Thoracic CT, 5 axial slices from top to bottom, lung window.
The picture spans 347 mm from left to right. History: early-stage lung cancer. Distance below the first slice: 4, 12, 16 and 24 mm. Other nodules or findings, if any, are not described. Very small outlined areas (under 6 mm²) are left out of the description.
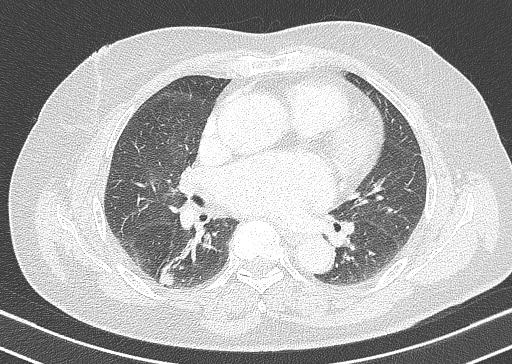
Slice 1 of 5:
There is a lesion within the mid right lung, posteriorly, measuring about 16 by 12 mm on this slice. The tumor is larger on the slices below.
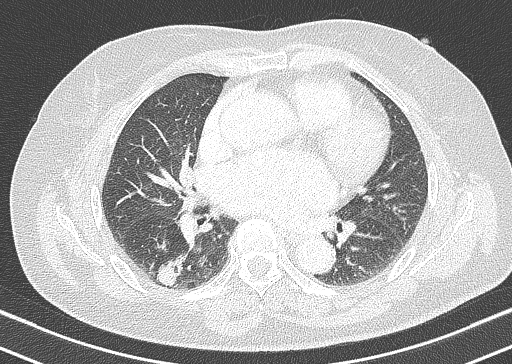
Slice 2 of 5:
There is a solid lesion within the right lung, posteriorly, measuring about 22 by 18 mm on this slice.
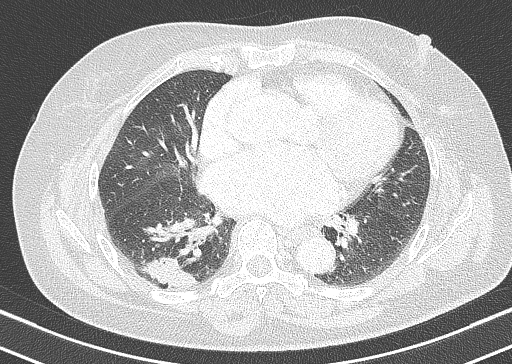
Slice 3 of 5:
It measures about 36 by 22 mm on this slice.
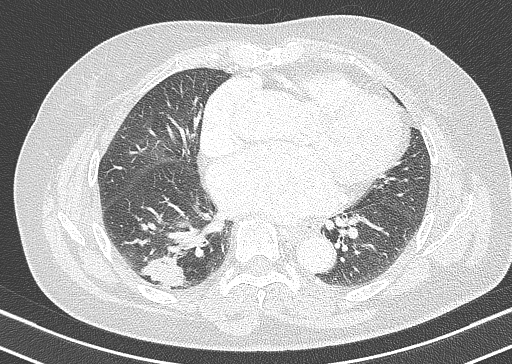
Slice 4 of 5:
It measures about 2.7 x 2.2 cm on this slice.
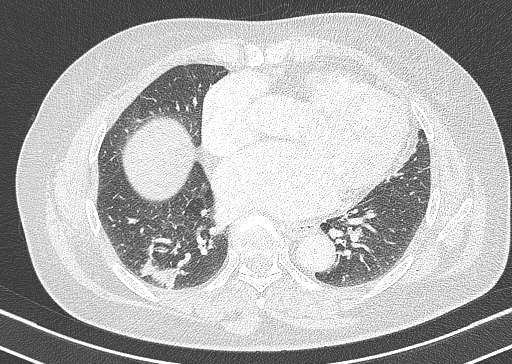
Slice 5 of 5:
A lesion is seen in the lower right lung, posteriorly; it measures about 24 x 17 mm here.
Conclusion: Solid mass measuring 36 x 22 mm on its widest slice and 30 mm from top to bottom, volume about 9.3 mL. In keeping with the known early-stage lung cancer.